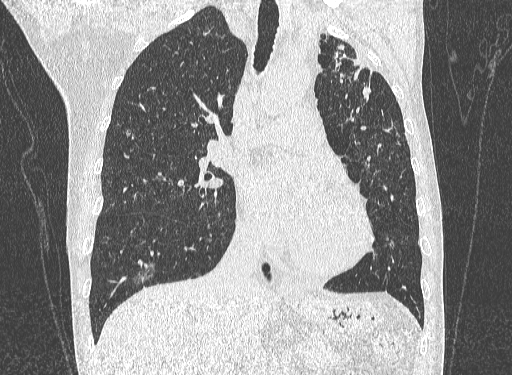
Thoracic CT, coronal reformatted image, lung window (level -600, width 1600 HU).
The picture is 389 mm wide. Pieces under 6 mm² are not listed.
This plane shows a nodule in the lower right lung, surrounded by aerated lung, about 21 x 14 mm. Primary lung cancer should be considered.